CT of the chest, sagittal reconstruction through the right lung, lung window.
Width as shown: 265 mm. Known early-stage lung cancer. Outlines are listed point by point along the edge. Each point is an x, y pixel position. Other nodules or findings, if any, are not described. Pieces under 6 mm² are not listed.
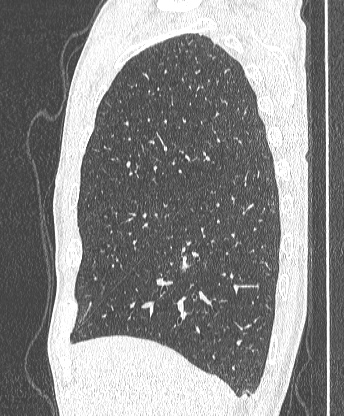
There is a lesion within the lower right lung, with aerated lung around it, measuring about 13 by 10 mm on this plane. Only the margin of the tumor lies in this plane. Its outline runs through 183,256 185,256 187,260 191,262 191,268 187,269 185,272 179,267.